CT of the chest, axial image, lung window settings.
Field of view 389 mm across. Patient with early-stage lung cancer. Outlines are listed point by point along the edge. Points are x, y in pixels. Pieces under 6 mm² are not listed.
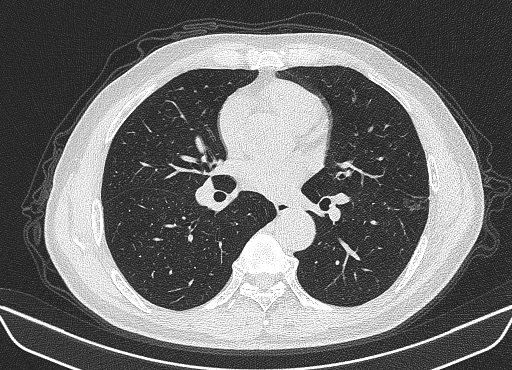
- Findings: There is a ground-glass nodule within the mid left lung, measuring about 17 x 14 mm on this slice.
- Position: Its edge follows 410,194 417,198 421,196 426,199 426,205 424,210 413,210 408,208 406,204 406,198.
- Impression: In keeping with the known early-stage lung cancer.